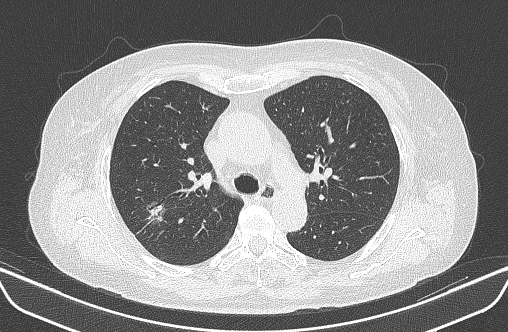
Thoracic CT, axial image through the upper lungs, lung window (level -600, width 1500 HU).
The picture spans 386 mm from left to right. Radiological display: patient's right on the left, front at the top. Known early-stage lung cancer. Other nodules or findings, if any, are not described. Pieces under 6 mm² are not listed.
Findings: A nodule is seen within the upper right lung, with aerated lung around it, posteriorly; it measures about 19 x 16 mm here.
Summary: In keeping with the known early-stage lung cancer.